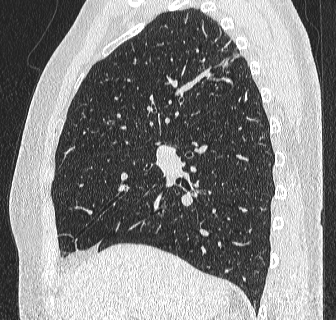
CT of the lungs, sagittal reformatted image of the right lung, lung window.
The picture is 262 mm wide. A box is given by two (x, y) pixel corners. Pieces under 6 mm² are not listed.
Findings: The outlined tumor is cut in two separate parts on this plane. The tumor lies in the upper right lung, surrounded by aerated lung, posteriorly. Part 1 measures about 12 x 8 mm. Part 2 measures about 8 by 7 mm. Only the margin of the tumor lies in this plane. Part 1. Its bounding box is (219, 56)-(231, 66). Part 2. Location on the image: (232, 52)-(241, 60).